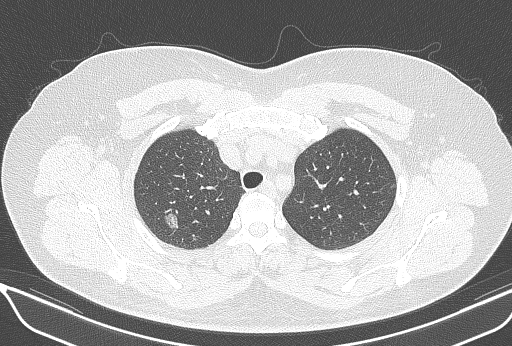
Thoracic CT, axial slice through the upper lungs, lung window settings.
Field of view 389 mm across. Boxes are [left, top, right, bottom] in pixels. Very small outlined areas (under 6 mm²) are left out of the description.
Findings: A nodule is seen in the upper right lung, surrounded by aerated lung, posteriorly; it measures about 14 by 11 mm here. Location on the image: [164, 214, 179, 230].
Conclusion: Suspicious for primary lung cancer.